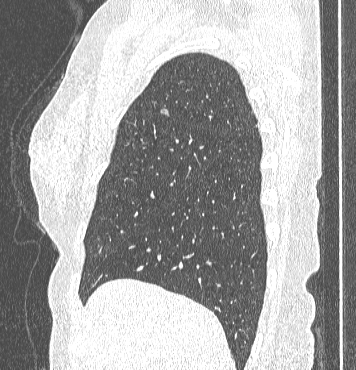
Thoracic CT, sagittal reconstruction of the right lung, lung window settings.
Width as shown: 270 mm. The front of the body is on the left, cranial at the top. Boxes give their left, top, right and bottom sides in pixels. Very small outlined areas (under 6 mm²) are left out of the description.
There is a nodule in the right lung, surrounded by aerated lung, measuring about 9 by 7 mm on this plane. It lies within left=161, top=107, right=168, bottom=116. Concerning for primary lung cancer.